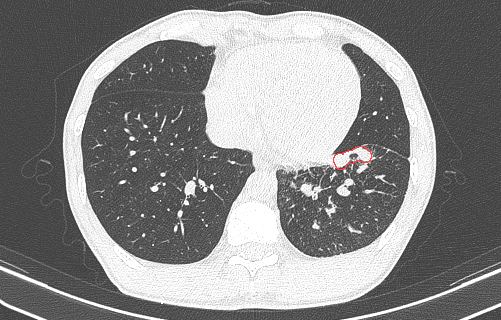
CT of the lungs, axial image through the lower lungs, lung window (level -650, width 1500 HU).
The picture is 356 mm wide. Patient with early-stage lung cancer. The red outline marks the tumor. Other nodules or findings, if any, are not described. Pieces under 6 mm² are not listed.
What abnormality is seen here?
Lesion in the lower left lung, about 27 by 13 mm in this plane. This is the known early-stage lung cancer.